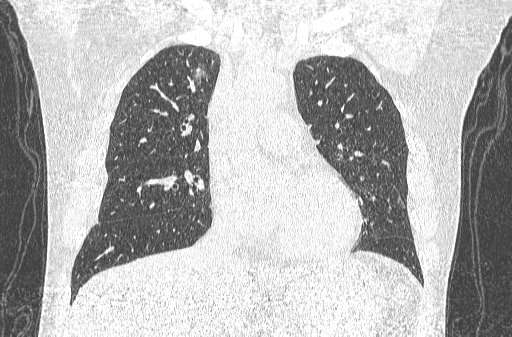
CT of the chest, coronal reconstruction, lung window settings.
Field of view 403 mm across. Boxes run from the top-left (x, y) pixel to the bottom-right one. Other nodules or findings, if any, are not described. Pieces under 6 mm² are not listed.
Description: There is a nodule in the upper right lung, surrounded by aerated lung, measuring about 1.6 x 1.5 cm on this plane. Its bounding box is (191, 65) to (208, 80).
Summary: Concerning for primary lung cancer.